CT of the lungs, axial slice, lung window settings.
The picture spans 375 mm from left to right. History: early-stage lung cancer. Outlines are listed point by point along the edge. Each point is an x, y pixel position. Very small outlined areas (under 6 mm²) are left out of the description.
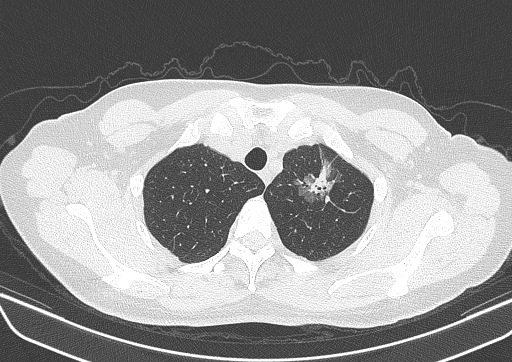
Mass in the upper left lung, about 34 by 29 mm in this plane. Outline: 325,160 330,162 331,169 339,172 339,179 333,181 334,190 325,193 330,195 329,199 307,201 305,199 306,195 299,193 295,182 298,178 303,178 307,174 312,174 315,177 319,176 323,166 322,163. In keeping with the known early-stage lung cancer.